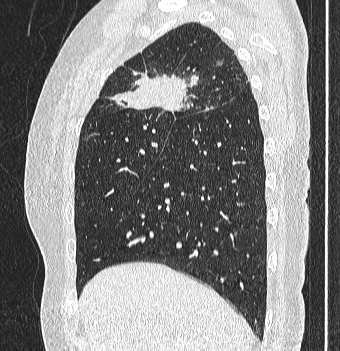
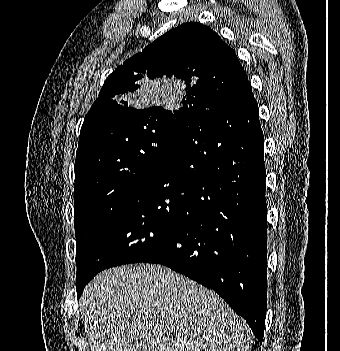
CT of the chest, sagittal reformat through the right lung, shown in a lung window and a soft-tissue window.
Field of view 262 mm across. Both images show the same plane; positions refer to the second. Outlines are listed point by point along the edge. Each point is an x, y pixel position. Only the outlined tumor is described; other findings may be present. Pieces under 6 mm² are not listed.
Description: Solid mass in the upper right lung, surrounded by aerated lung, about 54 x 37 mm in this plane. It has a median density of about 35 HU. Its outline runs through (137, 73) (149, 75) (165, 73) (173, 78) (181, 79) (184, 85) (188, 88) (186, 99) (180, 104) (181, 111) (169, 112) (163, 106) (161, 108) (157, 104) (149, 109) (124, 106) (121, 103) (121, 95) (124, 92) (133, 92) (135, 90) (136, 84) (134, 77).
Conclusion: Primary lung cancer should be considered.